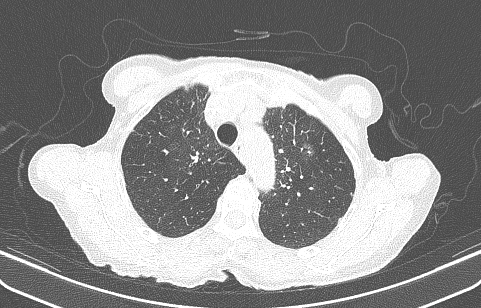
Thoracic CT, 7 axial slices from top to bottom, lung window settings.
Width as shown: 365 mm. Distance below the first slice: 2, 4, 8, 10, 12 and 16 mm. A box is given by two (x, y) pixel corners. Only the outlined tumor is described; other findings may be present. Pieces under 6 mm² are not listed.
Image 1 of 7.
Nodule within the upper left lung, with aerated lung around it, about 13 by 11 mm in this plane. Position: (303, 144)-(315, 158).
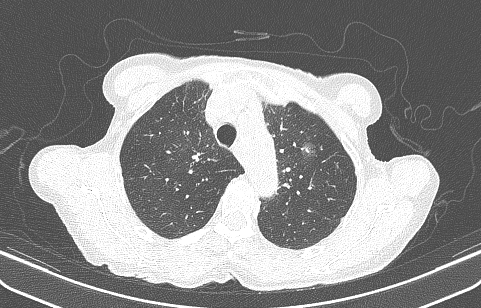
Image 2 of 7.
The nodule measures about 13 x 12 mm here. Location on the image: (302, 143)-(315, 159).
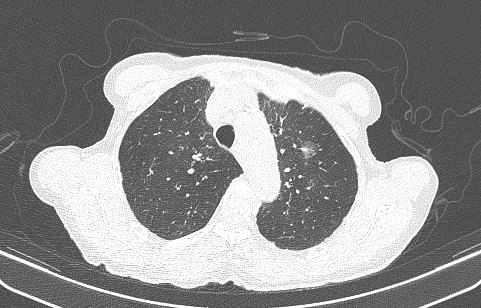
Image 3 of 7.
At this level it is about 1.4 x 1.3 cm. Location on the image: (301, 142)-(316, 159).
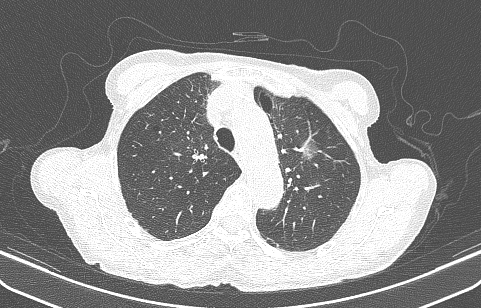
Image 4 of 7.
It measures about 16 x 14 mm on this slice. It lies within (300, 139)-(317, 159).
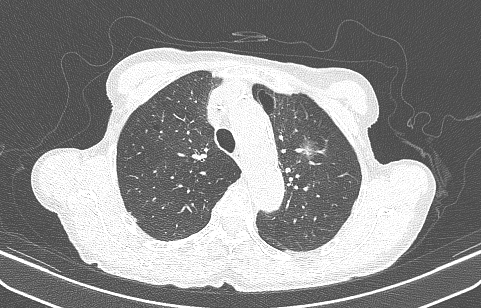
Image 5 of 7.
The nodule measures about 15 by 14 mm here. Its bounding box is (301, 140)-(318, 158).
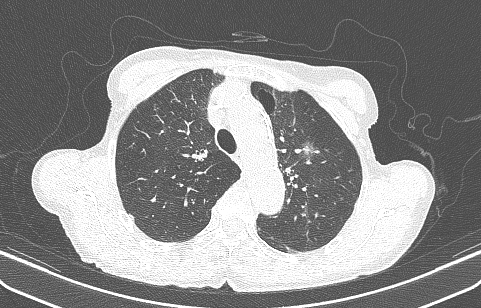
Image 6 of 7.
It measures about 14 by 13 mm on this slice. Location on the image: (303, 142)-(318, 158).
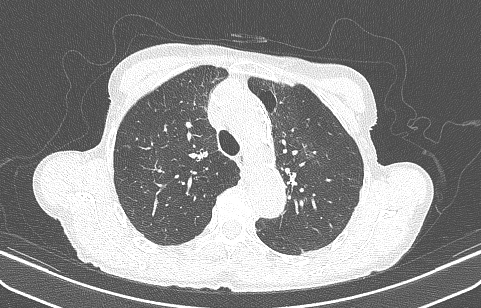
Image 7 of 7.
The nodule measures about 14 by 11 mm here. Position: (302, 144)-(316, 158).
Summary: Nodule measuring 16 by 14 mm on its widest slice and 19 mm from top to bottom, volume about 2.2 mL. Concerning for primary lung cancer.